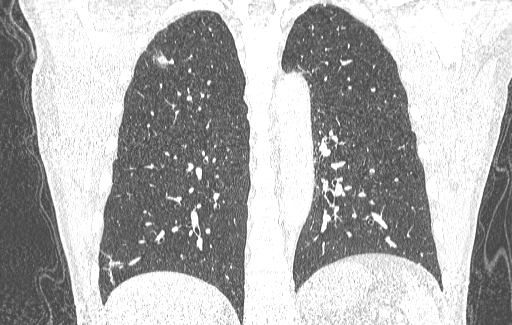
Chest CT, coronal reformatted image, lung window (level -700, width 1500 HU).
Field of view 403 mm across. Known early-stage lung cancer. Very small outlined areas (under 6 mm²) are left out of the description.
This plane shows a nodule within the upper right lung, with aerated lung around it, about 2.0 x 1.5 cm. In keeping with the known early-stage lung cancer.